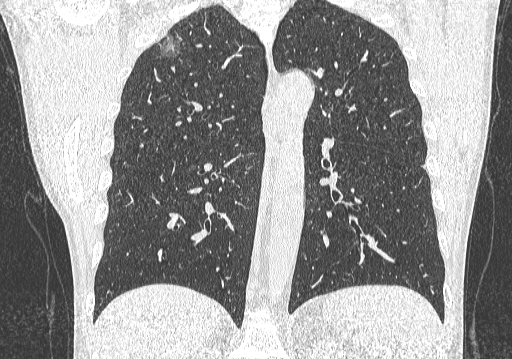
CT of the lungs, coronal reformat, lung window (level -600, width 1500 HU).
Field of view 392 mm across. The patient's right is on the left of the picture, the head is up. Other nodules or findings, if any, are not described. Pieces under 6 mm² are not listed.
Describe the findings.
A nodule is seen within the upper right lung, with aerated lung around it; it measures about 2.0 x 1.8 cm here. Primary lung cancer should be considered.